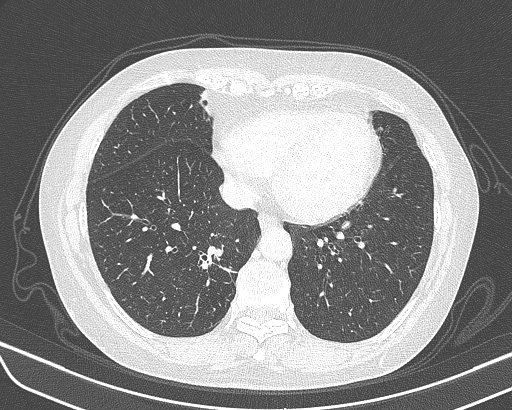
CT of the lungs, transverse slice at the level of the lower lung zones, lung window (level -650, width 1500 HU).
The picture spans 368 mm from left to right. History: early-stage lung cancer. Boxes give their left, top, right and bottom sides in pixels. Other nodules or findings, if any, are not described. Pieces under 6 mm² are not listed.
{"findings": "This slice shows a lesion in the lower right lung, about 7 by 6 mm. The tumor is larger on the slices below.", "position": "left=214, top=249, right=222, bottom=256."}